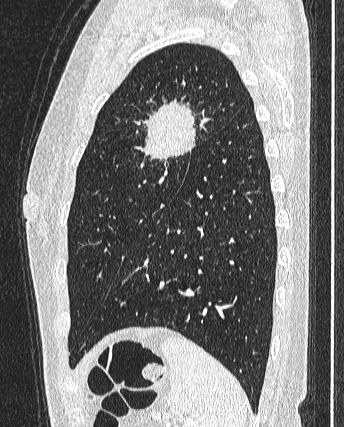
Chest CT, sagittal reformat of the left lung, lung window settings.
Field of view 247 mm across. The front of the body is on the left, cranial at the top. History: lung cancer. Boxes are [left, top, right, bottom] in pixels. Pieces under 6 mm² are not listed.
This plane shows a solid mass in the left lung, surrounded by aerated lung, about 47 x 42 mm. Position: [145, 104, 196, 160]. In keeping with the known lung cancer.